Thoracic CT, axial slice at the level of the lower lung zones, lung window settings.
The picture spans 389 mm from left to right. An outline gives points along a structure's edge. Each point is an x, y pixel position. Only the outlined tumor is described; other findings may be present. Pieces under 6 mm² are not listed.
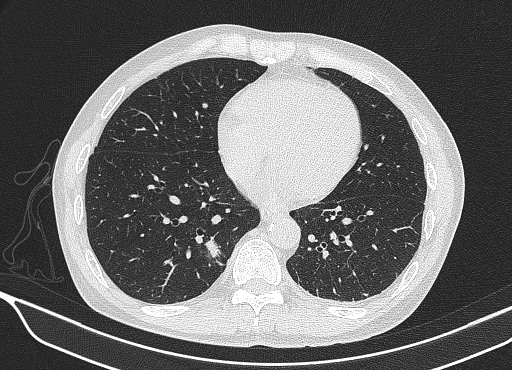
On this image: Solid nodule in the lower right lung, toward the back, about 17 x 11 mm in this plane. Outline: 210,238 218,246 217,248 221,254 219,257 217,256 214,257 212,255 209,255 205,250 206,248 205,242.
Impression: Concerning for primary lung cancer.